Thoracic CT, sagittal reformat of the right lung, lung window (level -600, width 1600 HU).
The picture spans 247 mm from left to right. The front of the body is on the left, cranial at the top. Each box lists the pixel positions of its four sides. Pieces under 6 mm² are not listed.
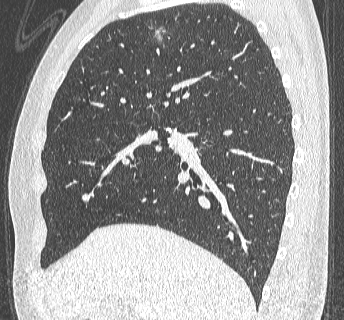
There is a nodule in the upper right lung, surrounded by aerated lung, measuring about 1.6 x 1.4 cm on this plane. Location on the image: left=149, top=25, right=166, bottom=44. Concerning for primary lung cancer.